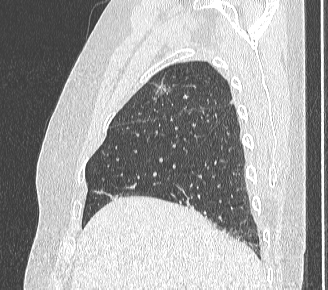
Chest CT, sagittal reconstruction through the right lung, lung window settings.
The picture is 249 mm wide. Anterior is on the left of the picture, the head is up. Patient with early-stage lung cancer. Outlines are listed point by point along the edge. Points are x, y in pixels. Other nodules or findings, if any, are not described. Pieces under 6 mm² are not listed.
This plane shows a nodule in the right lung, surrounded by aerated lung, about 18 by 14 mm. Its edge follows (156, 80) (164, 80) (167, 84) (169, 84) (171, 88) (170, 98) (167, 98) (166, 96) (162, 95) (160, 98) (158, 98) (155, 95). In keeping with the known early-stage lung cancer.